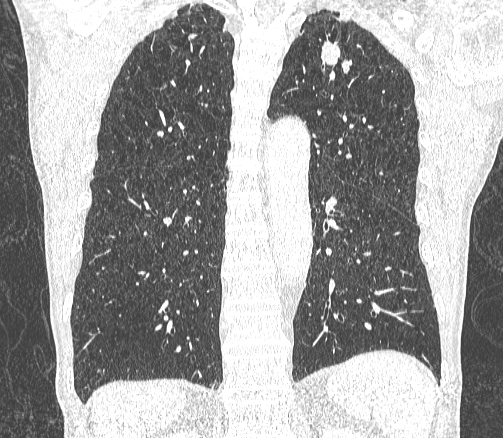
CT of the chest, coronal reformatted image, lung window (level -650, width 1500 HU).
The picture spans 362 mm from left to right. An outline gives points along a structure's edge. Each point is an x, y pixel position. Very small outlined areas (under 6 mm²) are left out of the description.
{"findings": "The outlined tumor is cut in two separate parts on this plane. The tumor lies within the upper left lung, with aerated lung around it. Part 1 measures about 21 x 16 mm. Part 2 measures about 12 x 6 mm.", "position": "Part 1. Its edge follows 327,38 331,40 338,40 339,42 340,49 339,62 334,64 333,66 327,66 320,57 321,50 325,45 325,43 327,42. Part 2. Its outline runs through 346,54 350,57 350,62 347,69 346,67 344,69 342,63 343,57.", "impression": "Suspicious for primary lung cancer."}